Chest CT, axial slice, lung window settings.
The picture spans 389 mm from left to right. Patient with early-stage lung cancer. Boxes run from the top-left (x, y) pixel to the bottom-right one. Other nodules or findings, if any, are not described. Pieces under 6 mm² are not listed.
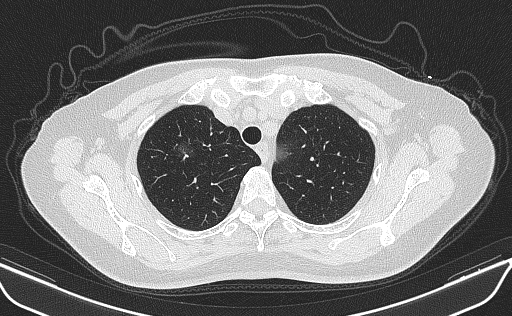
- Findings: There is a nodule in the upper right lung, surrounded by aerated lung, measuring about 12 by 10 mm on this slice.
- Position: Its bounding box is (178, 145) to (191, 158).
- Impression: In keeping with the known early-stage lung cancer.